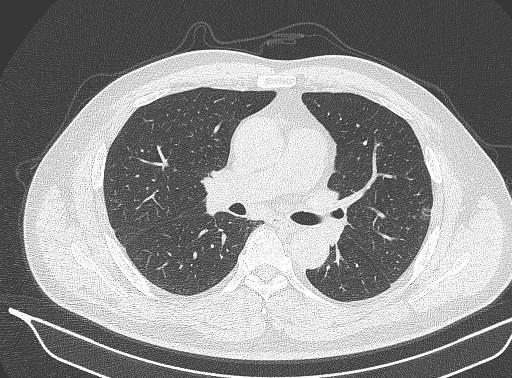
Thoracic CT, transverse slice, lung window settings.
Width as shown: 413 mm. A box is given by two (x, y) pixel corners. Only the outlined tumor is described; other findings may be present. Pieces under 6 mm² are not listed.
- Findings: There is a nodule in the mid left lung, measuring about 11 by 8 mm on this slice.
- Position: Its bounding box is (421, 206)-(430, 219).
- Impression: Suspicious for primary lung cancer.